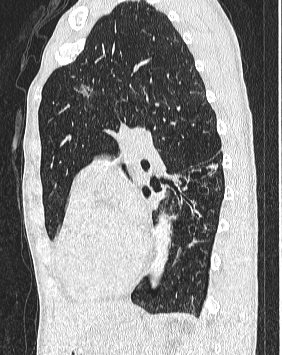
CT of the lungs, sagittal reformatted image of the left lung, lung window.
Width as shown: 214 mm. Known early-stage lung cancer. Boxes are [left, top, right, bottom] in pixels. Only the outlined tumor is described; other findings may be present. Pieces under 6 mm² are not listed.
This plane shows a nodule within the upper left lung, with aerated lung around it, toward the front, about 1.3 x 1.2 cm. This plane passes near the tumor's edge. Location on the image: [78, 82, 91, 96].